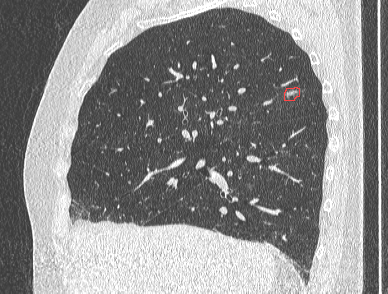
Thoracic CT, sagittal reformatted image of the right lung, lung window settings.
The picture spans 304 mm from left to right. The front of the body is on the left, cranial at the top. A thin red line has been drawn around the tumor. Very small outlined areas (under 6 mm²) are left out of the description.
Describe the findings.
This plane shows a nodule within the right lung, with aerated lung around it, toward the back, about 1.4 x 1.0 cm. Primary lung cancer should be considered.